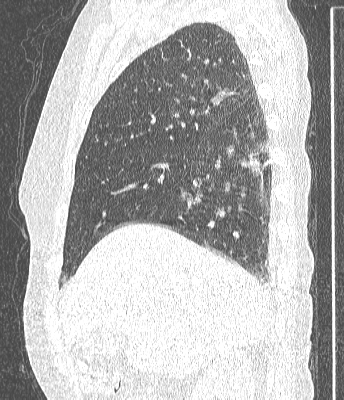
CT of the lungs, sagittal reformatted image through the right lung, lung window settings.
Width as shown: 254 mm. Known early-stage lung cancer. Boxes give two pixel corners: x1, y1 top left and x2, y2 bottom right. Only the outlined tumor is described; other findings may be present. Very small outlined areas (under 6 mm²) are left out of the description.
FINDINGS: A solid nodule is seen in the right lung, surrounded by aerated lung, toward the back; it measures about 15 x 8 mm here. Its bounding box is x1=249 y1=153 x2=259 y2=170.
IMPRESSION: This is the known early-stage lung cancer.